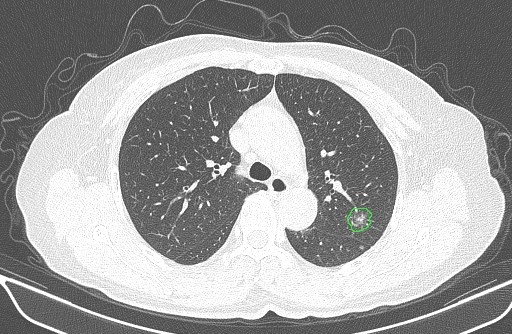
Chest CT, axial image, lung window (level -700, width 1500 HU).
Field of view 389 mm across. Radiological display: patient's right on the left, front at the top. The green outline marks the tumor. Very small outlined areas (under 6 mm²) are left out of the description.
- Findings: A nodule is seen within the left lung, with aerated lung around it, toward the back; it measures about 19 by 16 mm here.
- Impression: Primary lung cancer should be considered.